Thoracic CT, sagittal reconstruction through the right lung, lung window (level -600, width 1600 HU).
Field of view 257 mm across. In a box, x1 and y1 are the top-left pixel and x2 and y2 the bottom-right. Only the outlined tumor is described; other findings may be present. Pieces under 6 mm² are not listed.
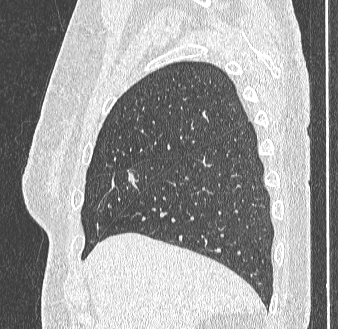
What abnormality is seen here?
This plane shows a nodule in the right lung, surrounded by aerated lung, about 13 by 8 mm. This plane passes near the tumor's edge.
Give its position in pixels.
Location on the image: x1=127 y1=170 x2=136 y2=185.